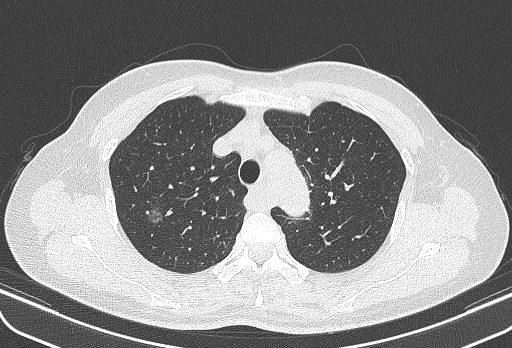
Chest CT, axial image through the upper lungs, lung window.
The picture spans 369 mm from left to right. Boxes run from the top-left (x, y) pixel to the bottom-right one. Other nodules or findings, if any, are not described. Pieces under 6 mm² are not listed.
There is a nodule within the upper right lung, with aerated lung around it, measuring about 13 by 11 mm on this slice. Location on the image: (148, 208) to (162, 223). Primary lung cancer should be considered.